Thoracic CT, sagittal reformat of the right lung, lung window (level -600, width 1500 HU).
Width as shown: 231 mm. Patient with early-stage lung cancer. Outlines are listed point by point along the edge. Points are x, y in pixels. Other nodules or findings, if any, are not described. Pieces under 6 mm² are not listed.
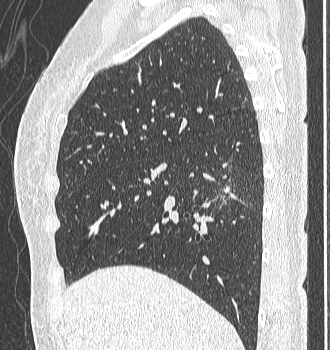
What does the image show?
This plane shows a nodule within the right lung, with aerated lung around it, toward the back, about 17 x 12 mm. Only the margin of the tumor lies in this plane.
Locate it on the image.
Outline: 230,179 233,180 233,183 231,184 231,191 235,196 231,199 230,194 226,195 225,199 222,201 220,199 220,189 222,186 227,186 228,180.